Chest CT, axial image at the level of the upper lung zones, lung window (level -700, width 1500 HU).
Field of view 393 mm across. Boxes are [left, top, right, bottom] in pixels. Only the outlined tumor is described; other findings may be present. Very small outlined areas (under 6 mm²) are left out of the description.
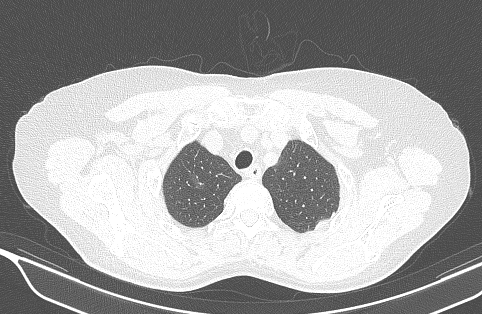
- Findings: A ground-glass nodule is seen in the upper right lung, surrounded by aerated lung; it measures about 15 x 10 mm here.
- Position: [191, 174, 205, 190].
- Impression: Primary lung cancer should be considered.